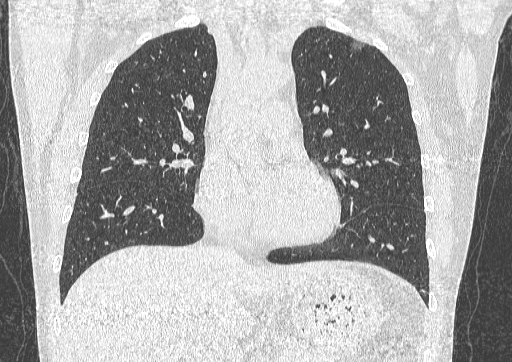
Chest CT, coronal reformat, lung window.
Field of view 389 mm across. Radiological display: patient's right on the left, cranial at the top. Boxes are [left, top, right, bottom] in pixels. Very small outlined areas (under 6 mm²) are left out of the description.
A nodule is seen in the upper left lung; it measures about 12 by 9 mm here. Location on the image: [351, 41, 364, 49]. Concerning for primary lung cancer.